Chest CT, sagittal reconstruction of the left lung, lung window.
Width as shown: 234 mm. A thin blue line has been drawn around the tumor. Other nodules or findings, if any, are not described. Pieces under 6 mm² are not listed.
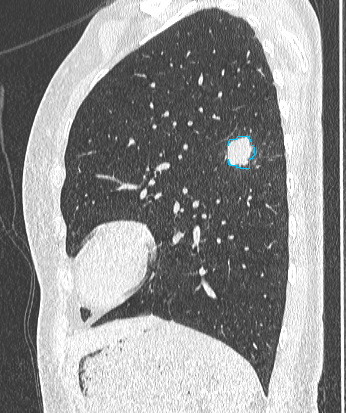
Solid nodule in the mid left lung, surrounded by aerated lung, posteriorly, about 2.3 x 2.1 cm in this plane. Concerning for primary lung cancer.